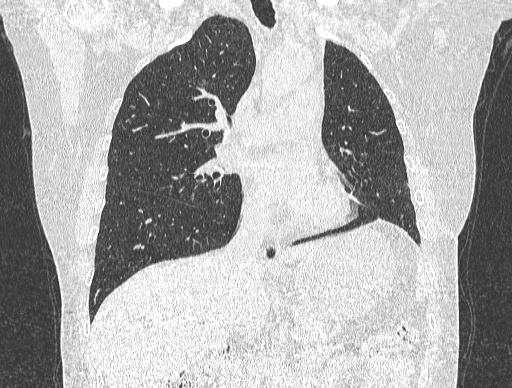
Thoracic CT, coronal reformatted image, lung window.
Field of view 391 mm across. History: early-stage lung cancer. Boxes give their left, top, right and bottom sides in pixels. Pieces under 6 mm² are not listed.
Description: Two separate areas of tumor are outlined on this plane. The tumor lies within the upper right lung, with aerated lung around it. Part 1 measures about 11 x 10 mm. Part 2 measures about 8 x 6 mm. Only the margin of the tumor lies in this plane. Part 1. It lies within left=196, top=81, right=208, bottom=91. Part 2. Location on the image: left=197, top=64, right=204, bottom=72.